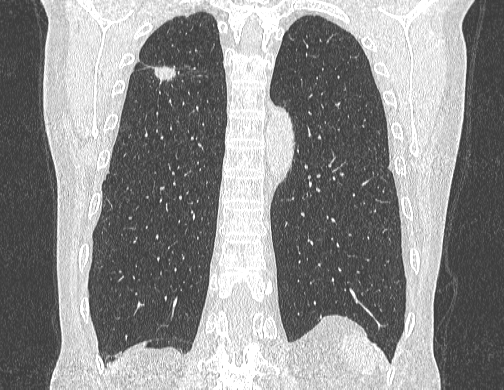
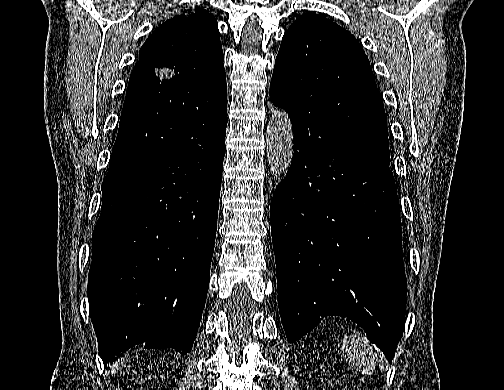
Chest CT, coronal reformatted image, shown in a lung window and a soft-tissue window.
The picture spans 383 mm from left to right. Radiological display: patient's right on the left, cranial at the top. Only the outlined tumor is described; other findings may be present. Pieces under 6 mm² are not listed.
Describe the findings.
There is a solid nodule in the upper right lung, surrounded by aerated lung, measuring about 22 x 17 mm on this plane. Concerning for primary lung cancer.